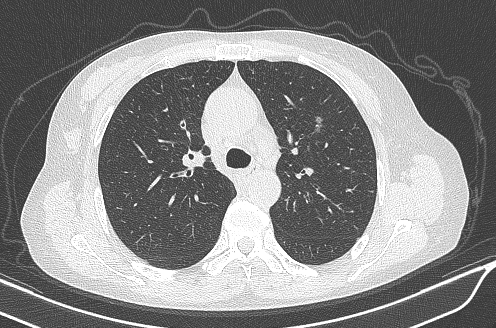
Chest CT, transverse slice, lung window settings.
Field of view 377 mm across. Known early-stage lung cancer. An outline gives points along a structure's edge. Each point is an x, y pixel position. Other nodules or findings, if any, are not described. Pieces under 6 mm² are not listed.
Nodule in the left lung, surrounded by aerated lung, toward the front, about 16 x 10 mm in this plane. The tumor is larger on the slices below. Outline: 318,114 321,116 325,114 327,117 323,120 324,124 321,126 320,132 317,133 314,130 317,123 314,117.